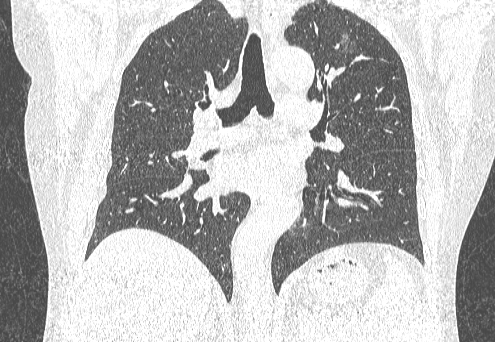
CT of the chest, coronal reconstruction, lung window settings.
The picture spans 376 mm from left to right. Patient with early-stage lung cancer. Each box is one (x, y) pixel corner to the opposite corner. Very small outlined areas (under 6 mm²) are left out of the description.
- Findings: A nodule is seen in the upper left lung, surrounded by aerated lung; it measures about 16 x 12 mm here.
- Position: Its bounding box is (340, 32) to (355, 50).
- Impression: In keeping with the known early-stage lung cancer.